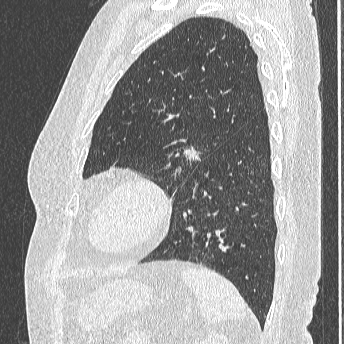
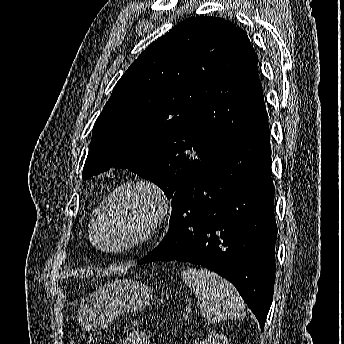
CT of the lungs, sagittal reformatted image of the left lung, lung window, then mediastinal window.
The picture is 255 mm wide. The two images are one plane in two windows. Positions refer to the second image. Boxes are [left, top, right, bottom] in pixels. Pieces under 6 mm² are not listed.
FINDINGS: The outlined tumor is cut in two separate parts on this plane. The tumor lies in the mid left lung, surrounded by aerated lung. Part 1 measures about 1.6 x 1.6 cm. Part 2 measures about 4 x 3 mm. Part 1. Position: [184, 145, 201, 162]. Part 2. It lies within [179, 149, 182, 154].
Impression: Primary lung cancer should be considered.